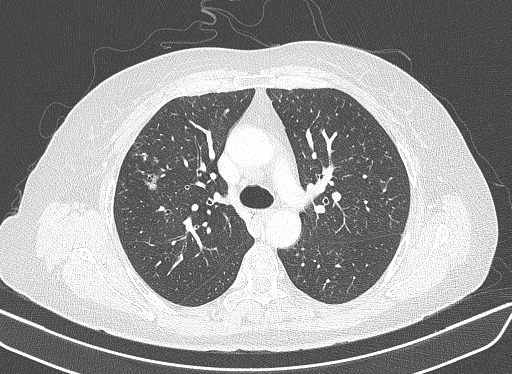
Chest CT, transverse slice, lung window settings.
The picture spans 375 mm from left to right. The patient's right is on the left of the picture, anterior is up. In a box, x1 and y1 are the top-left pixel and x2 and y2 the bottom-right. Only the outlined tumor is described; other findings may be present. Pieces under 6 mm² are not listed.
Findings: This slice shows a nodule in the right lung, surrounded by aerated lung, about 15 by 13 mm. Its bounding box is x1=145 y1=171 x2=161 y2=190.
Summary: Suspicious for primary lung cancer.